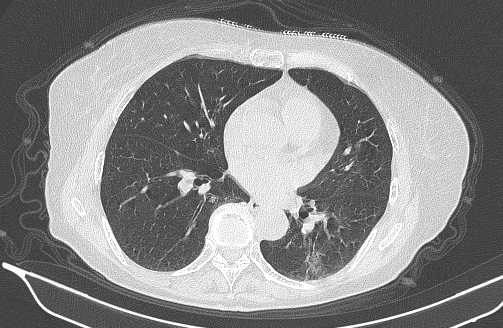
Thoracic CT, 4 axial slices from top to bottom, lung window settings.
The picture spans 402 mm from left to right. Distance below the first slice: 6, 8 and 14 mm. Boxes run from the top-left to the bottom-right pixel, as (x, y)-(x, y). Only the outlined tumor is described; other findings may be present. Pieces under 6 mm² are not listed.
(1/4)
There is a nodule within the left lung, with aerated lung around it, posteriorly, measuring about 19 by 15 mm on this slice.
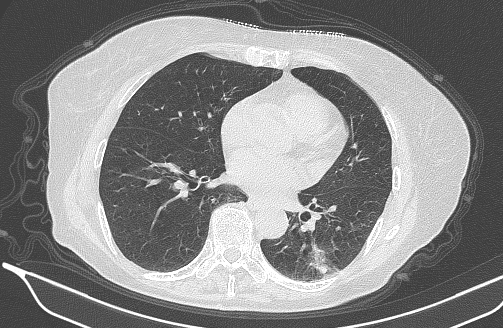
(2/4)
At this level it is about 2.2 x 1.6 cm.
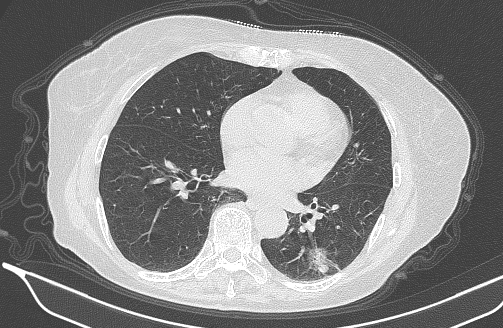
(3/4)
It measures about 23 by 18 mm on this slice.
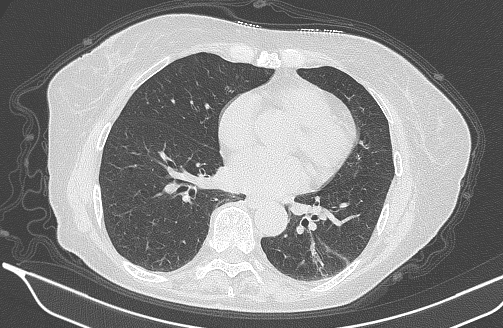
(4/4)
The outlined tumor is cut in two separate parts on this slice. The tumor lies within the left lung, with aerated lung around it, toward the back. Part 1 measures about 1.7 x 1.0 cm. Part 2 measures about 5 by 5 mm. Part 1. Its bounding box is (311, 249)-(324, 268). Part 2. Location on the image: (323, 250)-(328, 255).
Summary: The nodule measures 2.3 x 1.8 cm at its widest and spans 18 mm craniocaudally. Primary lung cancer should be considered.